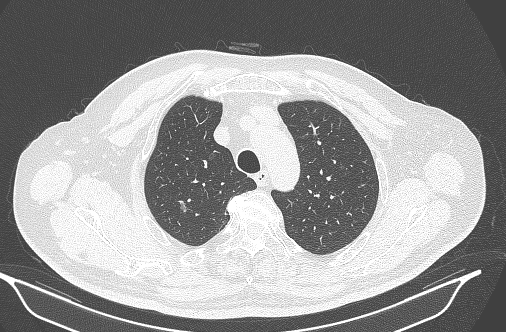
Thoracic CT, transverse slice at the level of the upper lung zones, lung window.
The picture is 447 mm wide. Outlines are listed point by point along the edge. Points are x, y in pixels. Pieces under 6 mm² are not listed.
This slice shows a nodule within the upper right lung, with aerated lung around it, posteriorly, about 11 x 9 mm. Outline: (182, 201) (186, 203) (189, 208) (188, 211) (186, 212) (180, 210) (179, 208). Concerning for primary lung cancer.